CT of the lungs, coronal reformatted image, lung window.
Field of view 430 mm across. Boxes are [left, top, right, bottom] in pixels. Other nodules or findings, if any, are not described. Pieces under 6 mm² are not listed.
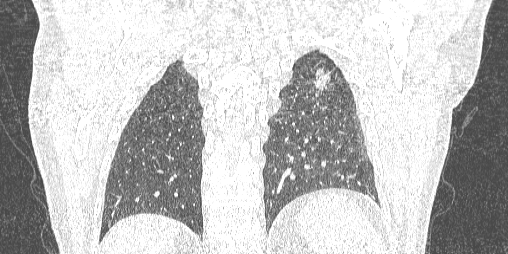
Description: This plane shows a solid nodule in the left lung, surrounded by aerated lung, about 20 x 14 mm. Position: [313, 67, 328, 90].
Impression: Primary lung cancer should be considered.